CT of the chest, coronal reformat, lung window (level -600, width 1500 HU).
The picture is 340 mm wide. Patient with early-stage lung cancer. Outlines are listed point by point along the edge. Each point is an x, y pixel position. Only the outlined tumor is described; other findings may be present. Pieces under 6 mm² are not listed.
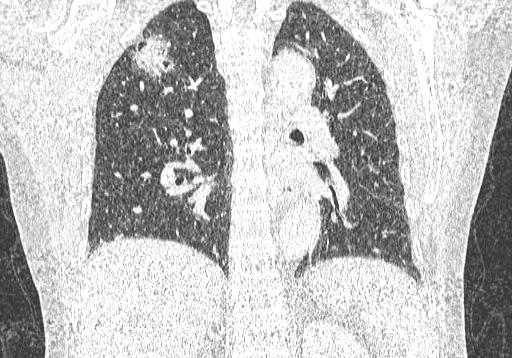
This plane shows a solid mass within the upper right lung, with aerated lung around it, about 33 by 30 mm. Its edge follows 155,30 162,39 166,39 167,59 171,60 174,68 162,71 160,76 155,74 141,76 137,73 138,65 134,59 134,48 142,48 147,36 152,36. In keeping with the known early-stage lung cancer.